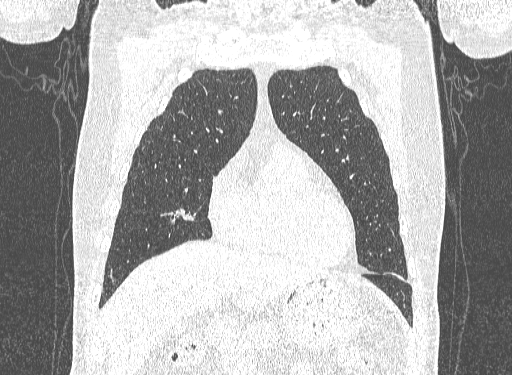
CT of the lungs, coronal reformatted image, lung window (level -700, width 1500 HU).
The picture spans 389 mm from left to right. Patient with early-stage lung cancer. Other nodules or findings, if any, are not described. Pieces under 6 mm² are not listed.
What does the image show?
This plane shows a nodule in the right lung, surrounded by aerated lung, about 2.1 x 1.4 cm. This is the known early-stage lung cancer.